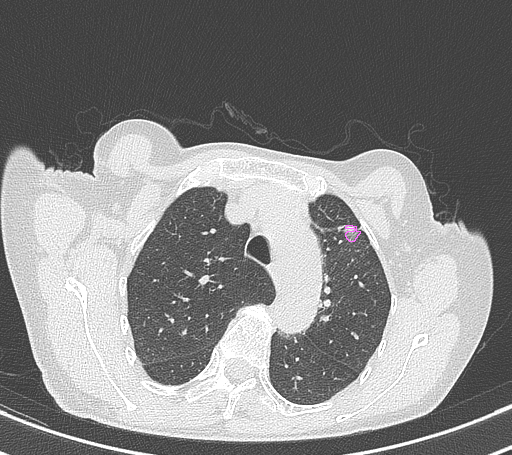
Thoracic CT, axial slice, lung window.
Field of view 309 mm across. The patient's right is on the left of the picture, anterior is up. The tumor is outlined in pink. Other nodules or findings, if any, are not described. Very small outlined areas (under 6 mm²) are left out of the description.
Nodule in the upper left lung, anteriorly, about 9 x 6 mm in this plane. The tumor is larger on the slices below.